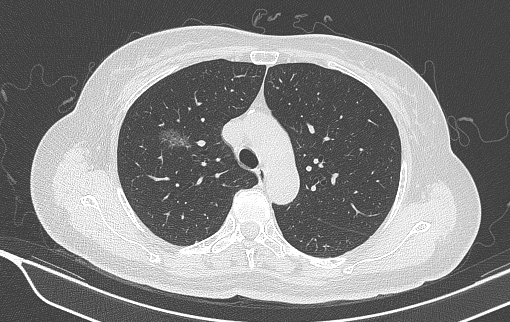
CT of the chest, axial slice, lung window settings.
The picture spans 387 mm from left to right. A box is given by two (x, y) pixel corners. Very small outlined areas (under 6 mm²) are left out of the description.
{"findings": "This slice shows a nodule in the upper right lung, surrounded by aerated lung, about 27 by 17 mm.", "position": "(159, 128)-(192, 149).", "impression": "Suspicious for primary lung cancer."}